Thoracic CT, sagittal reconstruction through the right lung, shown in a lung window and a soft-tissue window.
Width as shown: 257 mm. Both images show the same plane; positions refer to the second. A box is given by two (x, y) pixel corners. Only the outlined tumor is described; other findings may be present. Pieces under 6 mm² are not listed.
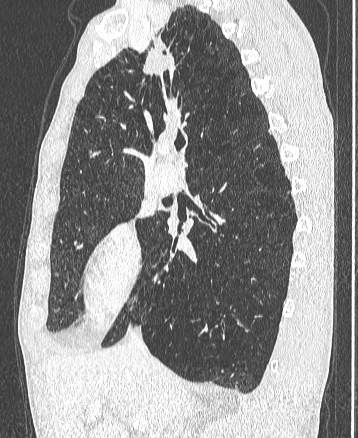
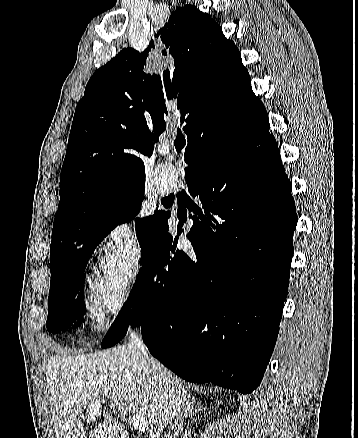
{"findings": "Solid nodule within the upper right lung, about 2.9 x 2.2 cm in this plane.", "appearance": "It has a median density of about 40 HU.", "position": "(143, 39)-(174, 77).", "impression": "Concerning for primary lung cancer."}